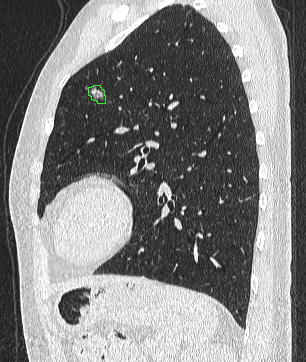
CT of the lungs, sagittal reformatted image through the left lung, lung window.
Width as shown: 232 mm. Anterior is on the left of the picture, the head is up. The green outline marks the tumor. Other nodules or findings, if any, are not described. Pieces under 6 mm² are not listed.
{"findings": "A nodule is seen in the upper left lung, surrounded by aerated lung, toward the front; it measures about 16 x 11 mm here.", "impression": "Suspicious for primary lung cancer."}